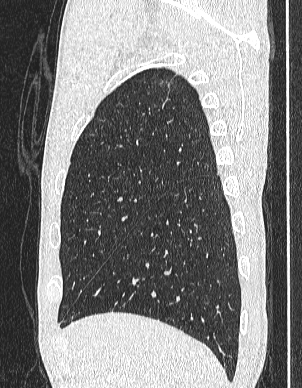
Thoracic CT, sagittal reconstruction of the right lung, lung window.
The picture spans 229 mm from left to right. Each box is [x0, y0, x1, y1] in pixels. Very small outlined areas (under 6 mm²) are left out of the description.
This plane shows a nodule in the upper right lung, surrounded by aerated lung, about 10 x 5 mm. Only the margin of the tumor lies in this plane. Position: [164, 79, 170, 90].